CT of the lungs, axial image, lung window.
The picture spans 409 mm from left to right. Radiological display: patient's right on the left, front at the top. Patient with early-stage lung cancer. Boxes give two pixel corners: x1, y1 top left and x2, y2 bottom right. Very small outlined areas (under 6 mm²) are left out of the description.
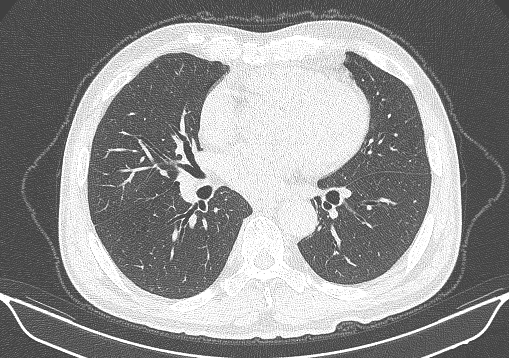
Findings: This slice shows a nodule within the right lung, with aerated lung around it, about 8 by 6 mm. This slice lies near the lower end of the tumor. Position: x1=128 y1=178 x2=135 y2=186.